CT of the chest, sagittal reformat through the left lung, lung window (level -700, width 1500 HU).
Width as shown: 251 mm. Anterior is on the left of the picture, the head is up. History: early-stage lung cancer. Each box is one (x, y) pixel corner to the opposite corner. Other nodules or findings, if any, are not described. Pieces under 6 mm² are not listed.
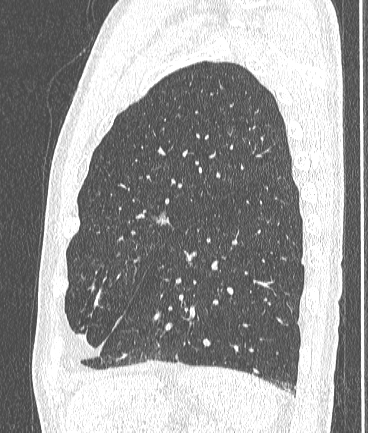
There is a nodule in the mid left lung, surrounded by aerated lung, measuring about 12 x 10 mm on this plane. Its bounding box is (157, 210) to (169, 226). In keeping with the known early-stage lung cancer.